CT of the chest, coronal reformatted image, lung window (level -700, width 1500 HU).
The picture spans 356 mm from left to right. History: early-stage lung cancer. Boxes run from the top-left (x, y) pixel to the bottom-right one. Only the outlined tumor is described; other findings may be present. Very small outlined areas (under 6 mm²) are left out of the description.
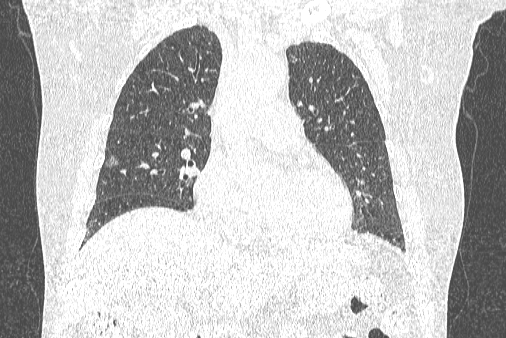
Findings: There is a nodule within the right lung, measuring about 11 x 9 mm on this plane. Position: (106, 156) to (120, 167).
Summary: This is the known early-stage lung cancer.